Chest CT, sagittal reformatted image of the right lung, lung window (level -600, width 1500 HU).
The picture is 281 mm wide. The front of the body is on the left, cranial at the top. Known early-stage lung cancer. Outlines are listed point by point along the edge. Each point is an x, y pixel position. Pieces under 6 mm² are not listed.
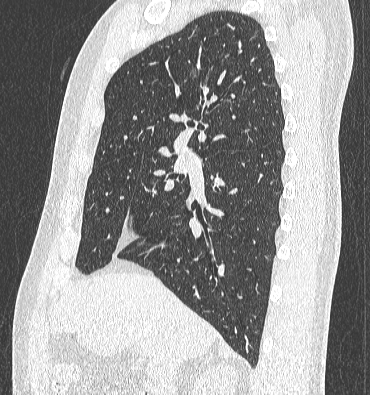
On this image: There is a nodule within the upper right lung, with aerated lung around it, measuring about 6 x 4 mm on this plane. Only the margin of the tumor lies in this plane. Outline: 193,68 195,75 191,74 191,71.